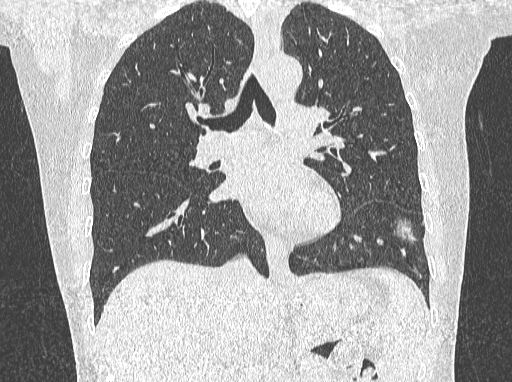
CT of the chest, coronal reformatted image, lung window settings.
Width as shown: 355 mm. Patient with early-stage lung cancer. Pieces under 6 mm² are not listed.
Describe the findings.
A nodule is seen within the lower left lung, with aerated lung around it; it measures about 20 x 15 mm here. This is the known early-stage lung cancer.